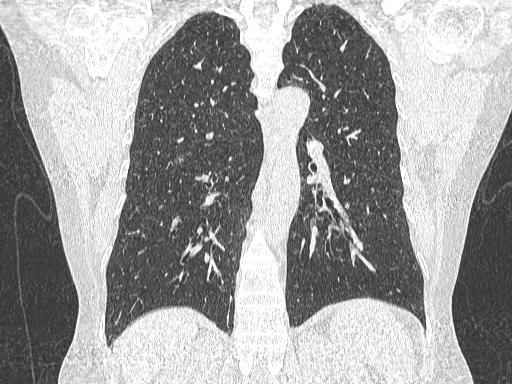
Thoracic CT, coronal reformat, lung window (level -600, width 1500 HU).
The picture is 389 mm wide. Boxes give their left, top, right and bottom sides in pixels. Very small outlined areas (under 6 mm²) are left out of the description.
FINDINGS: There is a pure ground-glass nodule within the mid right lung, with aerated lung around it, measuring about 13 by 9 mm on this plane. Location on the image: left=171, top=154, right=184, bottom=166.
IMPRESSION: Primary lung cancer should be considered.